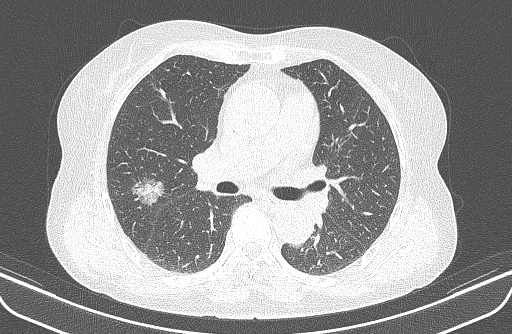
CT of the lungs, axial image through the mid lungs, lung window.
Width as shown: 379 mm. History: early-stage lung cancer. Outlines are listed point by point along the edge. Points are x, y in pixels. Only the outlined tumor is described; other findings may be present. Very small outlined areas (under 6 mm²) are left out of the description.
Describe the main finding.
There is a nodule in the mid right lung, surrounded by aerated lung, measuring about 27 by 22 mm on this slice. In keeping with the known early-stage lung cancer.
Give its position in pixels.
Outline: (144, 179) (156, 181) (160, 179) (162, 181) (161, 184) (166, 187) (165, 193) (161, 196) (159, 200) (157, 202) (154, 202) (151, 206) (148, 207) (144, 202) (140, 203) (135, 196) (134, 192) (131, 190) (139, 182) (142, 182).